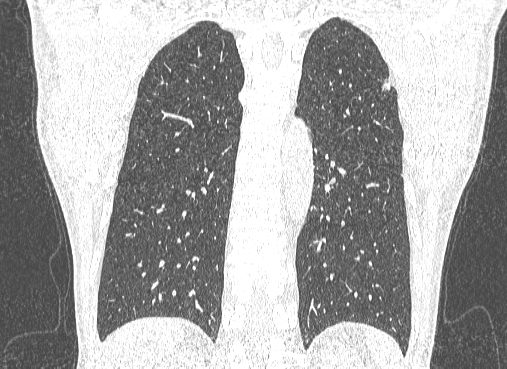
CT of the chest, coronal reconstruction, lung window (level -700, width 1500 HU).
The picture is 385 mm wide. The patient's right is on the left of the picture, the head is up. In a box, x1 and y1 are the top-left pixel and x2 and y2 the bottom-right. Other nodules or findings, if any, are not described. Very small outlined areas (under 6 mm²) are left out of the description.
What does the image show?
Nodule in the upper left lung, about 9 x 7 mm in this plane. Concerning for primary lung cancer.
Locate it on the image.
Its bounding box is x1=383 y1=80 x2=390 y2=90.